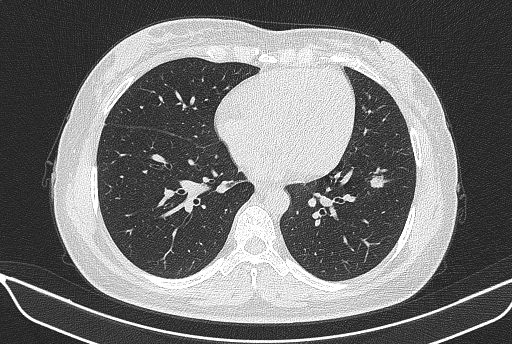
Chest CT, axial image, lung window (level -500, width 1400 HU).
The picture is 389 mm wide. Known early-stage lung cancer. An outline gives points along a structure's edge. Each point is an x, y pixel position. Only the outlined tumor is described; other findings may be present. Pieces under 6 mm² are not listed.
Description: There is a solid nodule within the left lung, with aerated lung around it, measuring about 1.5 x 1.2 cm on this slice. Its outline runs through (379, 172) (385, 177) (385, 180) (383, 182) (383, 187) (380, 190) (375, 188) (372, 189) (370, 187) (371, 185) (369, 181) (372, 178) (373, 174) (377, 174).
Summary: This is the known early-stage lung cancer.